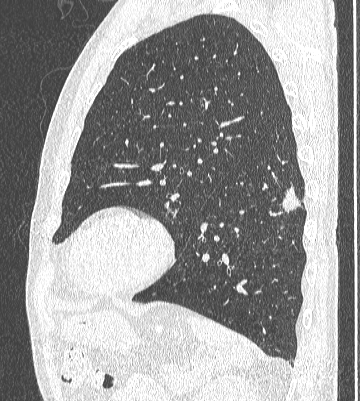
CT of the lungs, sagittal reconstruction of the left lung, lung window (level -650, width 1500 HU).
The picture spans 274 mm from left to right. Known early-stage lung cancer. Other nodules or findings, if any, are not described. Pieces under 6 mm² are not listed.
A solid nodule is seen in the mid left lung, surrounded by aerated lung, toward the back; it measures about 2.3 x 1.7 cm here. In keeping with the known early-stage lung cancer.